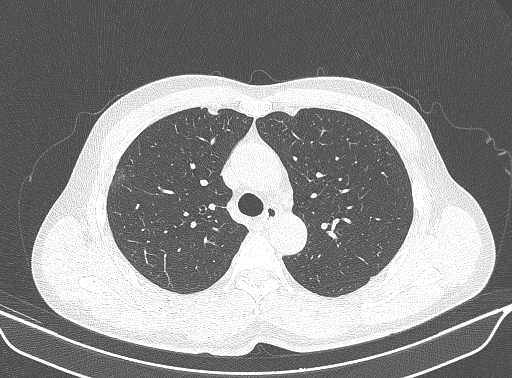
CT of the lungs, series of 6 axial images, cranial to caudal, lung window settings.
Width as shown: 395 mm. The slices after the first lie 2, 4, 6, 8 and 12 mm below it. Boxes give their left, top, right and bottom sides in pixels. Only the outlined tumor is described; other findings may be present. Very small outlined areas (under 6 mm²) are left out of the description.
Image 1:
There is a nodule within the upper right lung, measuring about 16 x 14 mm on this slice. It lies within left=114, top=170, right=131, bottom=188.
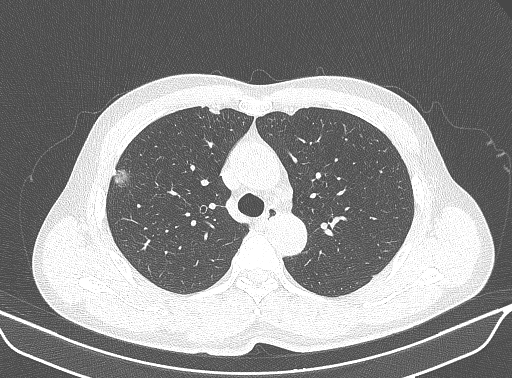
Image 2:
It measures about 17 by 15 mm on this slice. It lies within left=114, top=169, right=132, bottom=189.
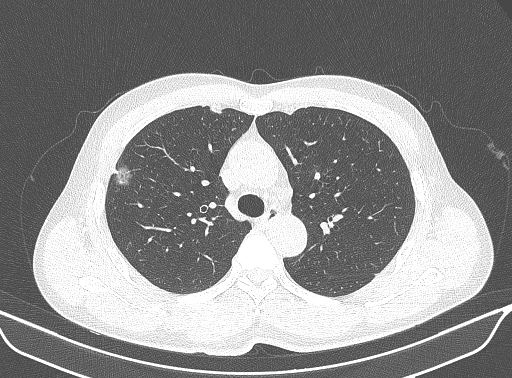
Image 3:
There is a nodule in the right lung, measuring about 1.9 x 1.4 cm on this slice. Location on the image: left=114, top=164, right=131, bottom=188.
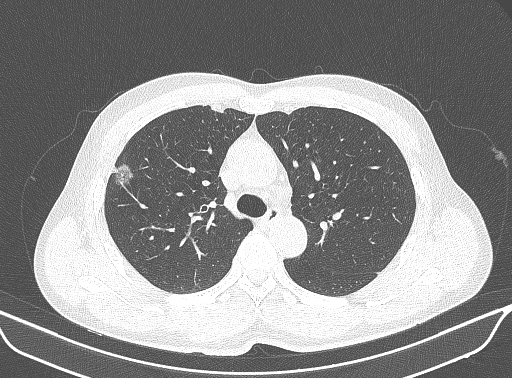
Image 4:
The nodule measures about 1.9 x 1.7 cm here. Location on the image: left=113, top=163, right=133, bottom=186.
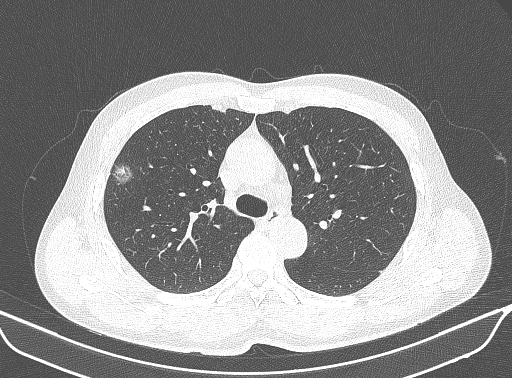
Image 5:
At this level it is about 18 by 18 mm. It lies within left=111, top=164, right=133, bottom=185.
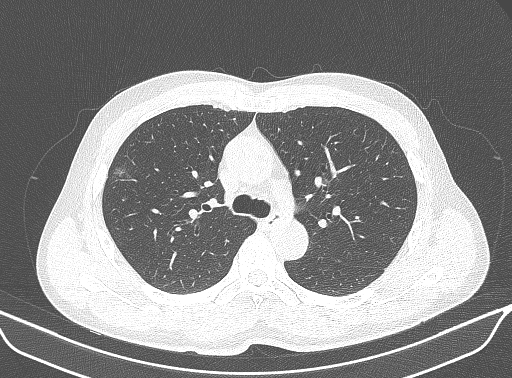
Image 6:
There is a nodule in the right lung, surrounded by aerated lung, measuring about 18 by 9 mm on this slice. Location on the image: left=111, top=167, right=133, bottom=177.
Summary: The nodule measures 19 by 17 mm at its widest and spans 16 mm craniocaudally. Concerning for primary lung cancer.